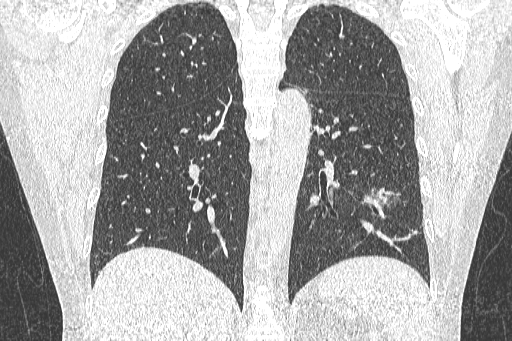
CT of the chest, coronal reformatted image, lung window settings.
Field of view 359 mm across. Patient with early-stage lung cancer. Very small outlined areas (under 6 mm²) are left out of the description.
FINDINGS: This plane shows a lesion in the lower left lung, surrounded by aerated lung, about 27 x 18 mm.
Conclusion: This is the known early-stage lung cancer.